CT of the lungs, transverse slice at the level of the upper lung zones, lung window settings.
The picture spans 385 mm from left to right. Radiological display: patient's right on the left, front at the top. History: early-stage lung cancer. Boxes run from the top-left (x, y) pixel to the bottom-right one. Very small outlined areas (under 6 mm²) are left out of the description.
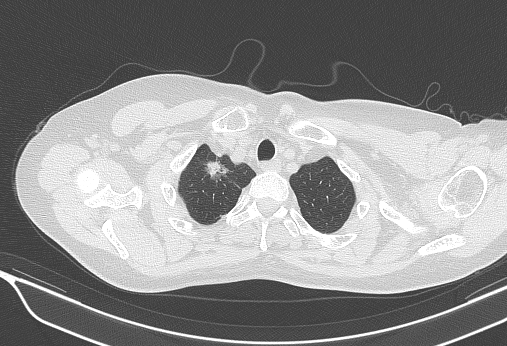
Nodule in the upper right lung, surrounded by aerated lung, about 18 by 14 mm in this plane. Position: (205, 161) to (227, 178). In keeping with the known early-stage lung cancer.